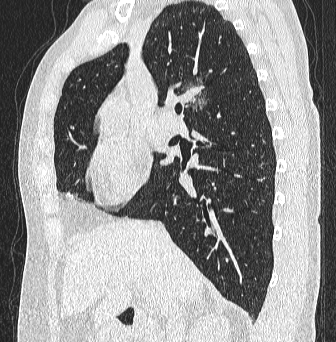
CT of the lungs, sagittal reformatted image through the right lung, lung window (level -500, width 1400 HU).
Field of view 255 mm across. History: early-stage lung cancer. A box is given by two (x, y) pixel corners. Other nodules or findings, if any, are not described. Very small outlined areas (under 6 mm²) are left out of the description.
{"findings": "This plane shows a nodule within the right lung, with aerated lung around it, about 26 x 19 mm.", "position": "(184, 78)-(208, 111).", "impression": "This is the known early-stage lung cancer."}